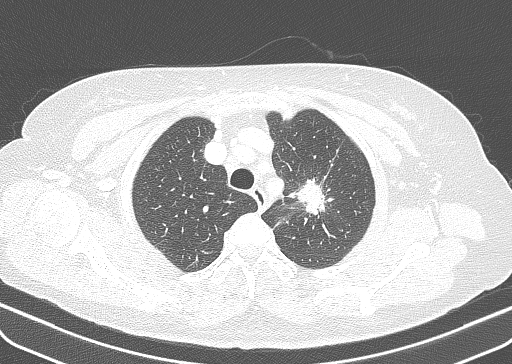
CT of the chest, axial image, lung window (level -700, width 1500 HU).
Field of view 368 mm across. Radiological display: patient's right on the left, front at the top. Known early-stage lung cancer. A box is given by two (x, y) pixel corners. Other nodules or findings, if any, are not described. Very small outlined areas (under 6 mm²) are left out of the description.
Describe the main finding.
There is a solid lesion within the upper left lung, measuring about 2.9 x 2.2 cm on this slice. In keeping with the known early-stage lung cancer.
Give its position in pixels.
Position: (290, 182)-(327, 214).